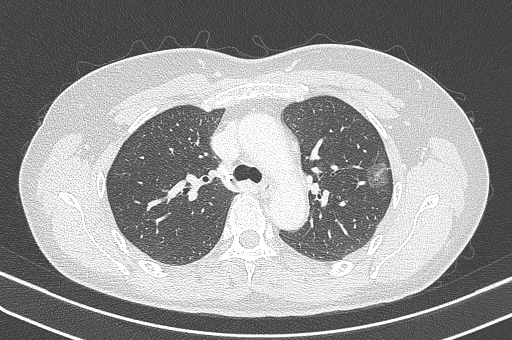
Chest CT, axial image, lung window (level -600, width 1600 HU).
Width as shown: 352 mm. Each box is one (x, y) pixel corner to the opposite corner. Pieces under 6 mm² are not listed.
Nodule in the left lung, about 2.0 x 1.8 cm in this plane. Location on the image: (367, 163) to (387, 188). Primary lung cancer should be considered.